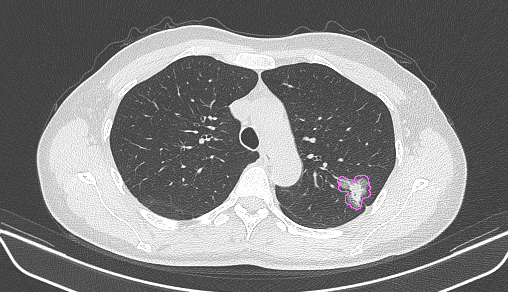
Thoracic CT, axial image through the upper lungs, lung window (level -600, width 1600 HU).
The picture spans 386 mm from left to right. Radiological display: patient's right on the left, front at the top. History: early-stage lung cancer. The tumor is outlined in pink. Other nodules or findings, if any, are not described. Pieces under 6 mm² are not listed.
Nodule in the upper left lung, surrounded by aerated lung, posteriorly, about 28 by 24 mm in this plane. In keeping with the known early-stage lung cancer.